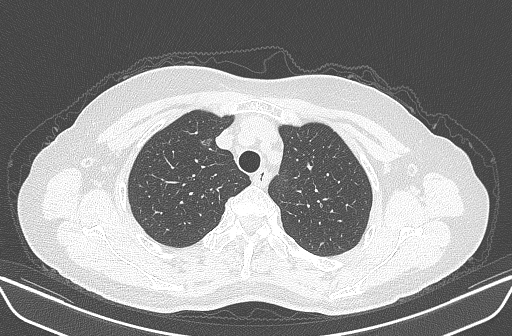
CT of the chest, axial image through the upper lungs, lung window (level -650, width 1500 HU).
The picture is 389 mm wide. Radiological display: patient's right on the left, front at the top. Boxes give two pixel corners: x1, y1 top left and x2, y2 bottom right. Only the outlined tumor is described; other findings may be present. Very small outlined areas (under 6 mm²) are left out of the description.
A nodule is seen within the upper right lung, with aerated lung around it, toward the front; it measures about 9 x 7 mm here. It lies within x1=200 y1=138 x2=211 y2=146. Suspicious for primary lung cancer.